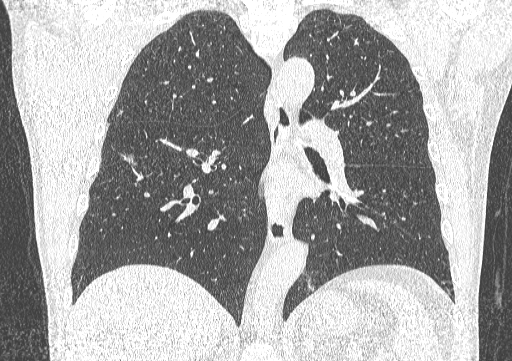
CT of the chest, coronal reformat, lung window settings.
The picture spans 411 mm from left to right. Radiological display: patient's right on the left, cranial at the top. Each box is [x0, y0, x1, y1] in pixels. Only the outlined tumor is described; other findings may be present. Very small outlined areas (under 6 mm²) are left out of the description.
On this image: A nodule is seen within the mid right lung, with aerated lung around it; it measures about 1.4 x 1.0 cm here. Location on the image: [124, 153, 136, 166].
Conclusion: Primary lung cancer should be considered.